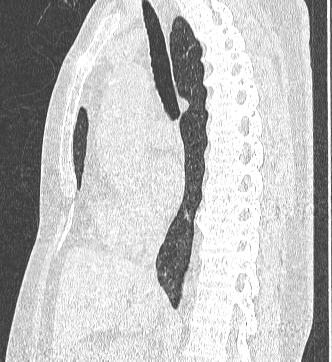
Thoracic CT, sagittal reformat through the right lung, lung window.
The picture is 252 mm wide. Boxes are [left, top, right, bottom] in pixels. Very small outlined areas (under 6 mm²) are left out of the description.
Nodule within the right lung, about 14 x 8 mm in this plane. It lies within [184, 207, 192, 224]. Concerning for primary lung cancer.